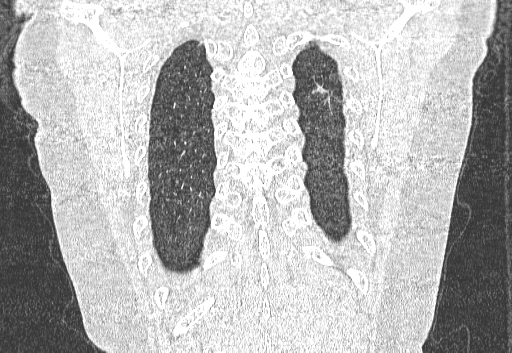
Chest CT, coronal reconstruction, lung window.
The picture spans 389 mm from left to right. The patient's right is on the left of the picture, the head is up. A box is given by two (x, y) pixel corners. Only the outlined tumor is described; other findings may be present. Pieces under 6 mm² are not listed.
- Findings: A nodule is seen in the upper left lung, surrounded by aerated lung; it measures about 18 by 12 mm here.
- Position: (312, 86)-(331, 102).
- Impression: Primary lung cancer should be considered.